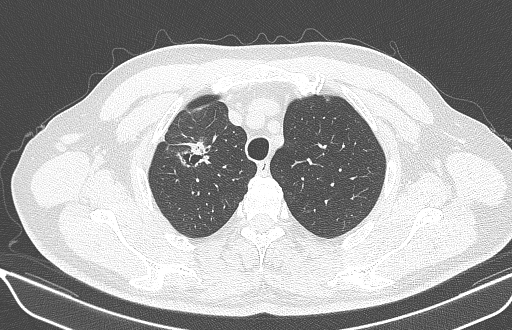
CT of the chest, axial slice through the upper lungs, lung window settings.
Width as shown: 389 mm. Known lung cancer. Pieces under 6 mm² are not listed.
{"findings": "A lesion is seen in the upper right lung, surrounded by aerated lung; it measures about 28 by 25 mm here.", "impression": "In keeping with the known lung cancer."}